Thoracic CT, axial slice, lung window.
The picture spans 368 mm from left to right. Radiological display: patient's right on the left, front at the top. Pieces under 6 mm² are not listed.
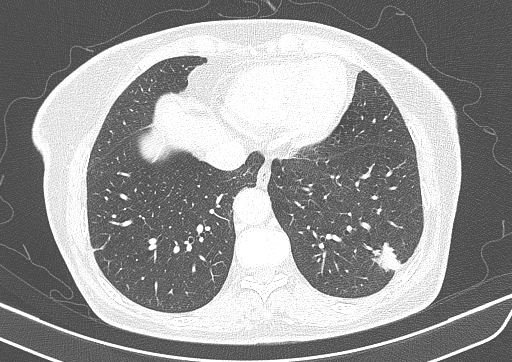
Solid nodule within the lower left lung, toward the back, about 2.4 x 2.0 cm in this plane. Concerning for primary lung cancer.